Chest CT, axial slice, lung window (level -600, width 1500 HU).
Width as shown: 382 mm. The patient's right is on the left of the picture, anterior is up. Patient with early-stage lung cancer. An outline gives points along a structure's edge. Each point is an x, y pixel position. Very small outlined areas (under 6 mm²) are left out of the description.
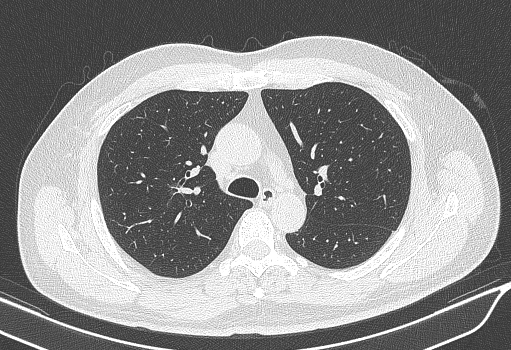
{"findings": "Nodule in the right lung, surrounded by aerated lung, about 15 by 10 mm in this plane.", "position": "Its outline runs through (180, 180) (183, 182) (183, 184) (180, 187) (180, 192) (178, 194) (175, 193) (172, 197) (168, 191) (169, 186).", "impression": "In keeping with the known early-stage lung cancer."}